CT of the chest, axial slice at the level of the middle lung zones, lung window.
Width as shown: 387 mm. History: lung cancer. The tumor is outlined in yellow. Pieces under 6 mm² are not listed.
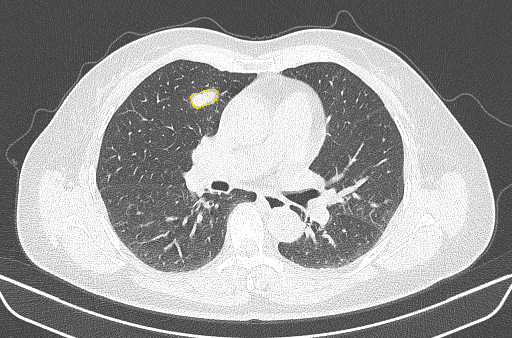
This slice shows a lesion in the mid right lung, toward the front, about 2.0 x 1.3 cm. This slice lies near the lower end of the tumor.